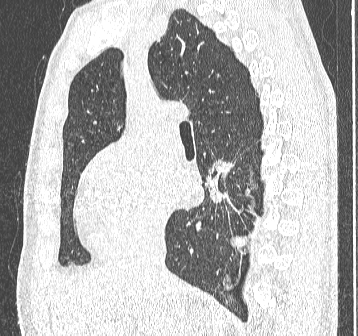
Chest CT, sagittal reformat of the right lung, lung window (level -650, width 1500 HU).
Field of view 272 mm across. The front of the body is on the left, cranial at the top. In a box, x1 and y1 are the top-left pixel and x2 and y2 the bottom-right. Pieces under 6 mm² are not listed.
Description: This plane shows a nodule in the right lung, about 38 x 22 mm. Location on the image: x1=206 y1=158 x2=230 y2=206.
Impression: Concerning for primary lung cancer.